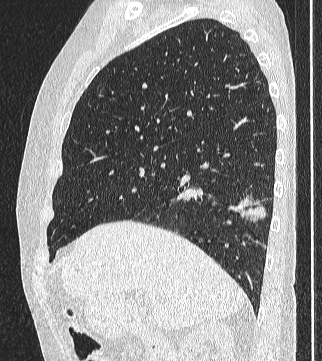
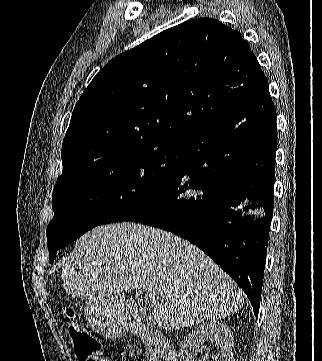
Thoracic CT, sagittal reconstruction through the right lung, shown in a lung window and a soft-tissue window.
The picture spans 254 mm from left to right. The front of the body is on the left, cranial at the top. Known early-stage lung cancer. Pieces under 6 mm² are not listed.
{"findings": "This plane shows a nodule in the lower right lung, surrounded by aerated lung, posteriorly, about 25 by 21 mm.", "impression": "This is the known early-stage lung cancer."}